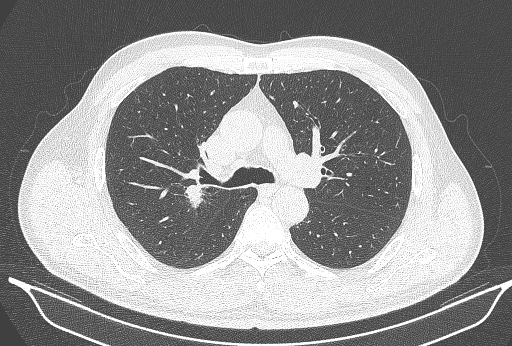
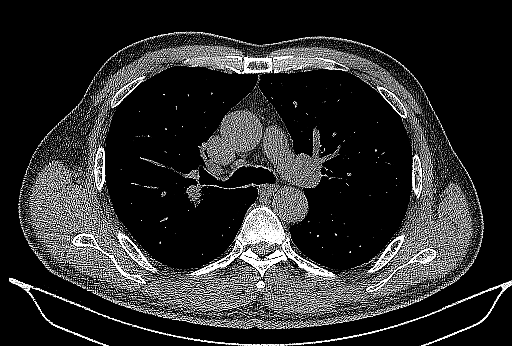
Thoracic CT, axial image, lung window, then mediastinal window.
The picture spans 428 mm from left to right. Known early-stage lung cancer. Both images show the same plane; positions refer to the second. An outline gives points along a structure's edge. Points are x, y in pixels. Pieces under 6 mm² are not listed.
Description: Solid nodule in the mid right lung, surrounded by aerated lung, about 21 by 20 mm in this plane. Outline: 190,184 201,185 204,188 203,190 205,194 204,198 200,205 196,207 192,206 191,204 190,205 187,204 184,198 184,195 186,194 185,189.
Impression: This is the known early-stage lung cancer.